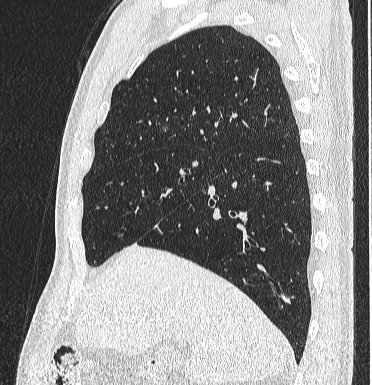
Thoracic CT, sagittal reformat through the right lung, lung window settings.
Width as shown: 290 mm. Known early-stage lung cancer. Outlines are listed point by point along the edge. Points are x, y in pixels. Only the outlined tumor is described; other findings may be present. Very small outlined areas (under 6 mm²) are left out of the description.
{"findings": "A nodule is seen within the right lung, with aerated lung around it; it measures about 7 by 5 mm here. This plane passes near the tumor's edge.", "position": "Its edge follows (166, 124) (168, 124) (169, 127) (168, 129) (163, 130) (163, 127)."}